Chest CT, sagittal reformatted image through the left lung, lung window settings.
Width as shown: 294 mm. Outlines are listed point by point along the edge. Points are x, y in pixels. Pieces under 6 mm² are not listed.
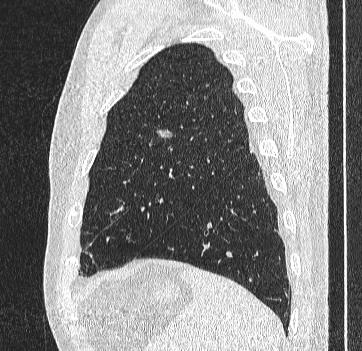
Description: There is a nodule in the mid left lung, surrounded by aerated lung, measuring about 1.8 x 1.2 cm on this plane. Its outline runs through (160, 126) (163, 127) (164, 129) (167, 126) (170, 127) (170, 132) (174, 134) (174, 137) (173, 138) (159, 137) (159, 135) (155, 132) (155, 129) (157, 129).
Summary: Primary lung cancer should be considered.